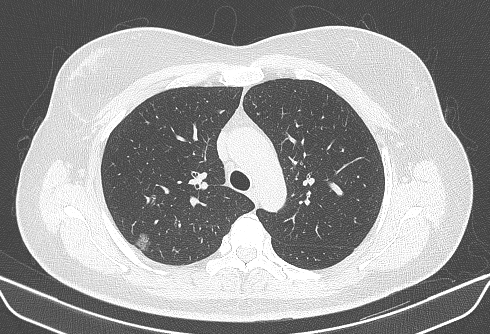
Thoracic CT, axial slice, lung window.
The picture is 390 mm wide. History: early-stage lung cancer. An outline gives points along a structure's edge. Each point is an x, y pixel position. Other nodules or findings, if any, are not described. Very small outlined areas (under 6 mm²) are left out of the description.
Description: A nodule is seen in the upper right lung, toward the back; it measures about 1.4 x 1.2 cm here. Its outline runs through (142, 233) (149, 237) (151, 242) (151, 245) (145, 250) (138, 246) (136, 242) (136, 238).
Summary: This is the known early-stage lung cancer.